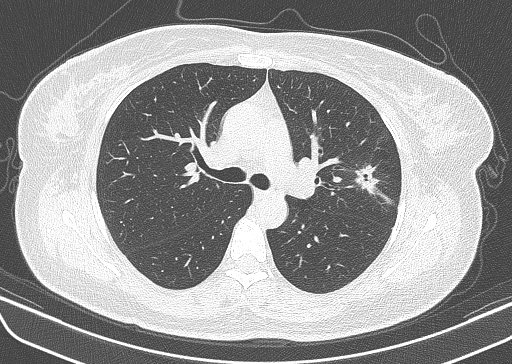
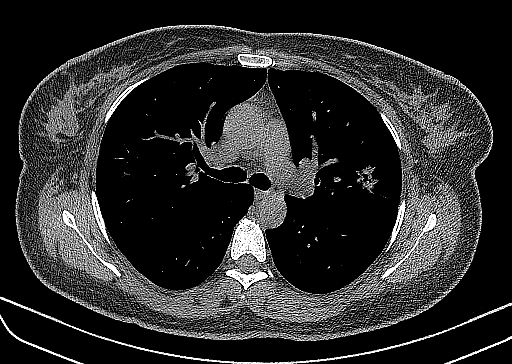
CT of the chest, axial slice, lung window, then mediastinal window.
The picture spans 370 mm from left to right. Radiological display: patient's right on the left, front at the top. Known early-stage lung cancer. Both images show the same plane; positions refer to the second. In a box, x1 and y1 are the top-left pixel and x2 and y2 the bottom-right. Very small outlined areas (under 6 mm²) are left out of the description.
Nodule within the left lung, with aerated lung around it, about 24 x 22 mm in this plane. Location on the image: x1=351 y1=165 x2=379 y2=193. In keeping with the known early-stage lung cancer.